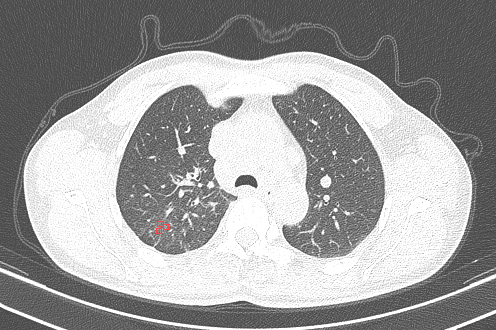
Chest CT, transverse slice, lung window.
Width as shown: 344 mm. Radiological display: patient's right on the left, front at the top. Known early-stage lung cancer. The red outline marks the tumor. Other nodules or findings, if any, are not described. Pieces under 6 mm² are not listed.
- Findings: The outlined tumor is cut in three separate parts on this slice. The tumor lies in the upper right lung, surrounded by aerated lung, posteriorly. Part 1 measures about 4 by 4 mm. Part 2 measures about 4 x 4 mm. Part 3 measures about 4 x 4 mm. The tumor is larger on the slices below.